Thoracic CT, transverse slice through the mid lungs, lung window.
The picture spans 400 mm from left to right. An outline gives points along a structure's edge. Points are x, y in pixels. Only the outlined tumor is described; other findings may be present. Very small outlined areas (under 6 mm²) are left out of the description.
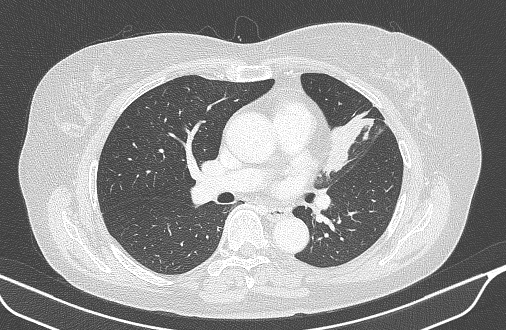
This slice shows a solid mass within the mid left lung, about 45 x 17 mm. Outline: 358,118 363,121 365,127 358,135 353,136 353,143 350,152 345,154 345,160 335,168 330,163 331,160 335,157 335,138 338,134 341,133 341,128 344,125 347,124 350,120 355,120. Suspicious for primary lung cancer.